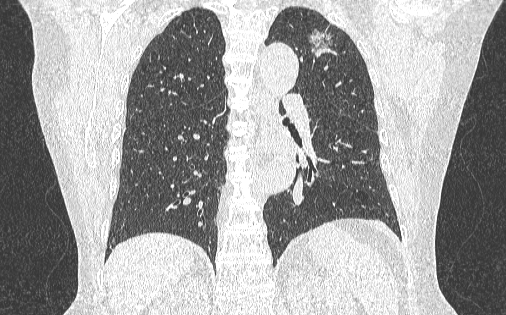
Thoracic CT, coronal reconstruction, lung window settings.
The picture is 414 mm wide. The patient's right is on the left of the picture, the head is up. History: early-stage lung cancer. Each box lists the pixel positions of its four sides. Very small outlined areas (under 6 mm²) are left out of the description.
FINDINGS: Nodule in the upper left lung, surrounded by aerated lung, about 2.2 x 1.8 cm in this plane. Location on the image: left=308, top=27, right=331, bottom=50.
Summary: This is the known early-stage lung cancer.